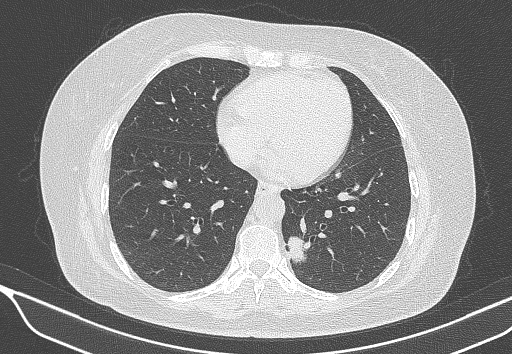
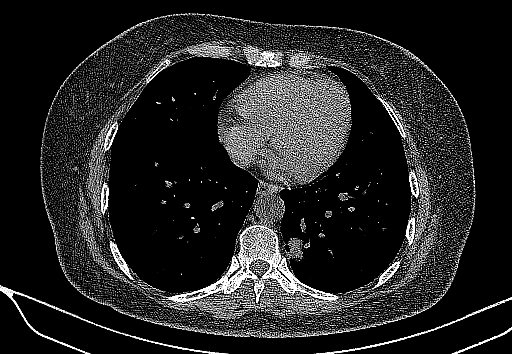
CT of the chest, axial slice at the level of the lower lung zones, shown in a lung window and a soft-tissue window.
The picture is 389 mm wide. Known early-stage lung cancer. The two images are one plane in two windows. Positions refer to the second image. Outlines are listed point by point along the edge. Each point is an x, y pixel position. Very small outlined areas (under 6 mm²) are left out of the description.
Description: Nodule within the lower left lung, toward the back, about 2.6 x 1.8 cm in this plane. Its edge follows 293,233 297,236 300,234 304,238 303,240 304,242 307,240 309,241 306,243 307,248 306,262 305,263 301,262 298,266 295,266 293,263 292,264 291,263 292,260 290,256 290,251 287,249 288,238.
Impression: This is the known early-stage lung cancer.